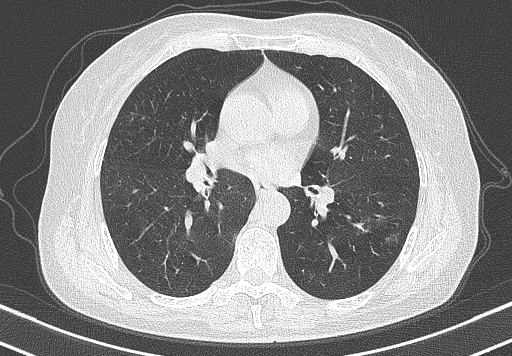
Chest CT, axial image through the mid lungs, lung window (level -600, width 1500 HU).
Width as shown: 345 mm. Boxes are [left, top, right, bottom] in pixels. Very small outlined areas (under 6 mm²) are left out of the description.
- Findings: Nodule within the mid left lung, with aerated lung around it, about 1.3 x 1.1 cm in this plane. This slice lies near the lower end of the tumor.
- Position: [355, 220, 371, 232].